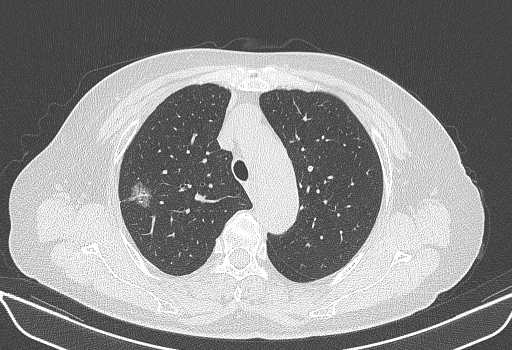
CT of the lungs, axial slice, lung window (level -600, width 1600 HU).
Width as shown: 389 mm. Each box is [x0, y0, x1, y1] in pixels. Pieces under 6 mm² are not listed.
Description: A nodule is seen within the right lung, with aerated lung around it; it measures about 22 by 15 mm here. Position: [132, 181, 150, 207].
Conclusion: Concerning for primary lung cancer.